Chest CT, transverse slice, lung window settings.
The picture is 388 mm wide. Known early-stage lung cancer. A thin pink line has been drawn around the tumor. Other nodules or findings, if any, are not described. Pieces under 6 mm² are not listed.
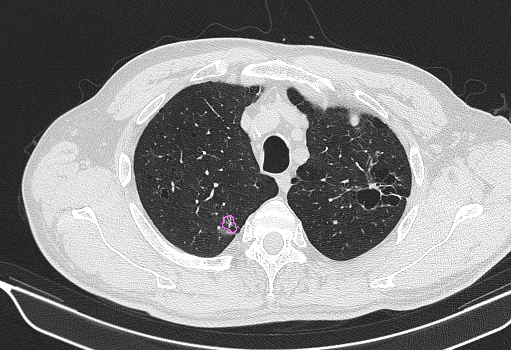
On this image: A nodule is seen within the upper right lung, posteriorly; it measures about 13 x 9 mm here. The tumor is larger on the slices below.